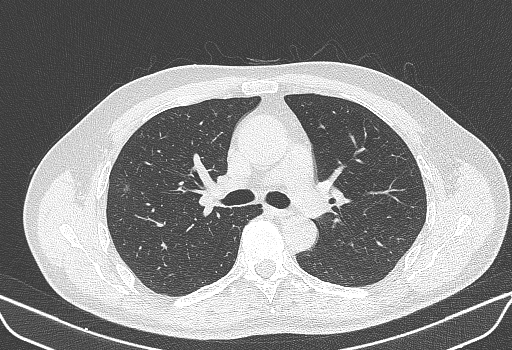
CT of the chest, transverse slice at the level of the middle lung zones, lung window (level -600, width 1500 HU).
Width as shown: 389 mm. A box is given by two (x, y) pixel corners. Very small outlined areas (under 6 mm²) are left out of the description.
FINDINGS: This slice shows a nodule in the mid right lung, surrounded by aerated lung, about 10 x 8 mm. Location on the image: (122, 185)-(133, 197).
Impression: Concerning for primary lung cancer.